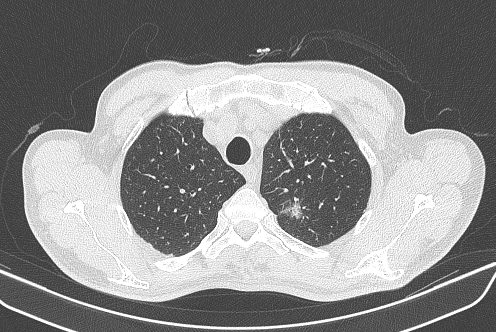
Chest CT, transverse slice, lung window.
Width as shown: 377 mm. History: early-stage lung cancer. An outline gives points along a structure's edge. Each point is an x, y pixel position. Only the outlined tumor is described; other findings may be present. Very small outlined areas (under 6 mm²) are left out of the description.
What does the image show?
This slice shows a solid nodule in the upper left lung, about 1.5 x 1.2 cm. In keeping with the known early-stage lung cancer.
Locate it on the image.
Its outline runs through (289, 203) (298, 205) (298, 207) (301, 209) (302, 213) (301, 217) (296, 218) (292, 217) (290, 213) (289, 214) (285, 213) (285, 210).